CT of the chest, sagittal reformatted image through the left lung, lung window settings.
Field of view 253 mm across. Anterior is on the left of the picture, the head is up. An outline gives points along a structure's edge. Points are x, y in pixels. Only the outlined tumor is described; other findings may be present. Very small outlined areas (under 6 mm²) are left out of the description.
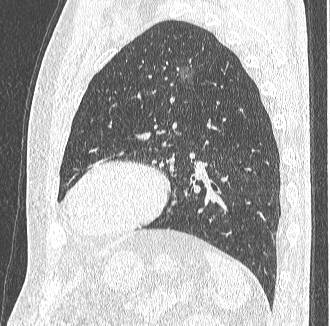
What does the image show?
This plane shows a nodule within the upper left lung, with aerated lung around it, about 14 x 12 mm. Suspicious for primary lung cancer.
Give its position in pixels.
Its edge follows 182,65 185,68 193,68 193,73 190,74 187,81 181,81 178,77 178,69.